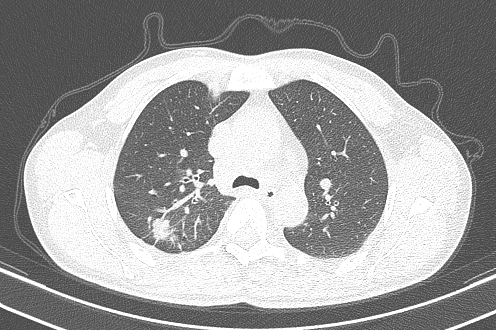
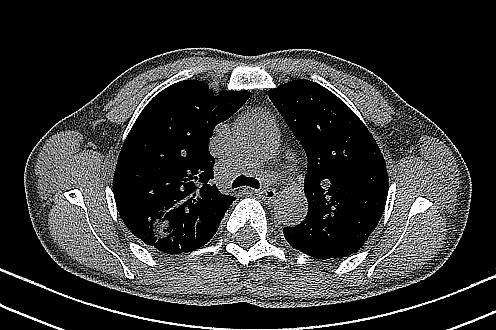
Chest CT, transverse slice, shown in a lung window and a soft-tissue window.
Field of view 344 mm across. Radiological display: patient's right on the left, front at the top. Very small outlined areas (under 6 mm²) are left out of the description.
A lesion is seen in the right lung, surrounded by aerated lung, toward the back; it measures about 25 x 20 mm here. Primary lung cancer should be considered.